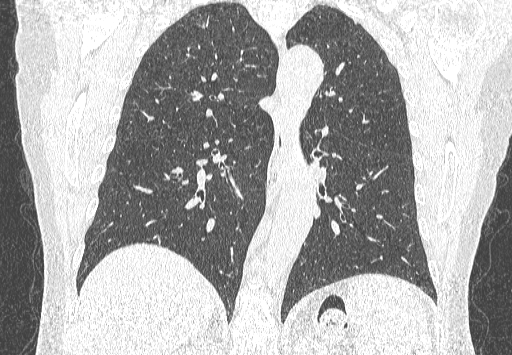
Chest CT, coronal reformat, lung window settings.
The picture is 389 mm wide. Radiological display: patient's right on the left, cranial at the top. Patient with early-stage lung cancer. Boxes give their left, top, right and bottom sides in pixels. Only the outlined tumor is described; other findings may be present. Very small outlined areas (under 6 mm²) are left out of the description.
Findings: This plane shows a nodule in the upper right lung, surrounded by aerated lung, about 15 x 14 mm. Its bounding box is left=192, top=16, right=210, bottom=32.
Summary: In keeping with the known early-stage lung cancer.